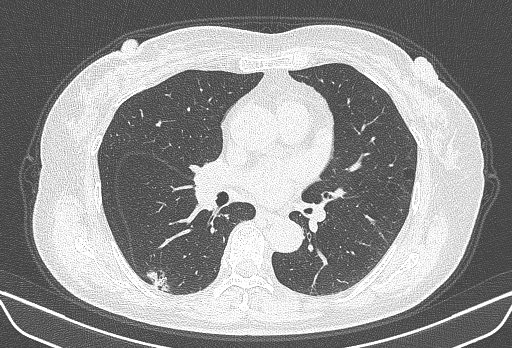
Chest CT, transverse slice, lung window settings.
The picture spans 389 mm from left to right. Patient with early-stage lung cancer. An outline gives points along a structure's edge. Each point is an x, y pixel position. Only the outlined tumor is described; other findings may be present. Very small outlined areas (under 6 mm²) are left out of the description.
This slice shows a nodule in the mid right lung, posteriorly, about 21 by 14 mm. Its edge follows (153, 269) (155, 270) (158, 269) (164, 272) (168, 286) (167, 289) (161, 290) (158, 287) (156, 287) (154, 284) (151, 284) (149, 282) (150, 280) (146, 274) (147, 272). This is the known early-stage lung cancer.